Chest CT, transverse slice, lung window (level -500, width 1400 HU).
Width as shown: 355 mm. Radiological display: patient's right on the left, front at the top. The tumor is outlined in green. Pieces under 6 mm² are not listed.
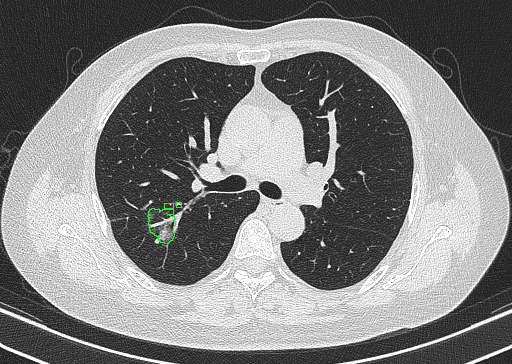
Description: The outlined tumor is cut in three separate parts on this slice. The tumor lies in the right lung, surrounded by aerated lung, posteriorly. Part 1 measures about 2.6 x 2.0 cm. Part 2 measures about 6 by 4 mm. Part 3 measures about 4 x 4 mm.
Conclusion: Primary lung cancer should be considered.